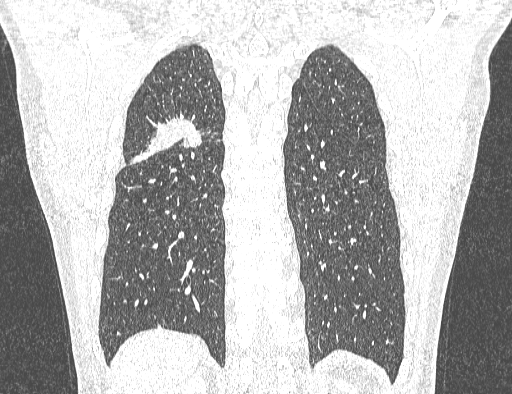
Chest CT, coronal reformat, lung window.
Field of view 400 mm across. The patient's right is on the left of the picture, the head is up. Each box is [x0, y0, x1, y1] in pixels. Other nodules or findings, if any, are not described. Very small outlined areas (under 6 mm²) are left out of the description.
Solid mass within the mid right lung, with aerated lung around it, about 4.9 x 3.2 cm in this plane. Its bounding box is [143, 114, 201, 154]. Concerning for primary lung cancer.